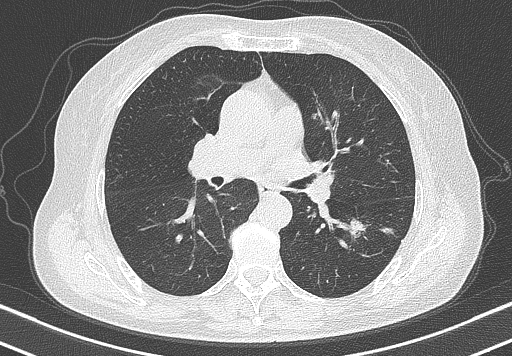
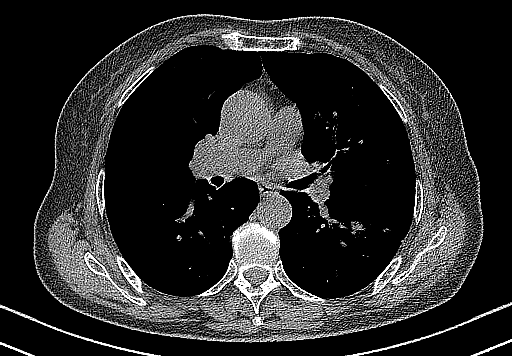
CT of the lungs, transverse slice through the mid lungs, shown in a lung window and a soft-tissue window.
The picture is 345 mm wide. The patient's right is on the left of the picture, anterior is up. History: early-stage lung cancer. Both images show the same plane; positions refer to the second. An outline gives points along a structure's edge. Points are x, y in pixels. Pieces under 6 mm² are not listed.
A solid nodule is seen within the mid left lung, with aerated lung around it, toward the back; it measures about 1.6 x 1.4 cm here. Its edge follows (354, 216) (361, 218) (362, 222) (366, 224) (366, 231) (358, 237) (352, 237) (351, 235) (349, 235) (349, 231) (347, 228) (347, 222) (349, 218). This is the known early-stage lung cancer.